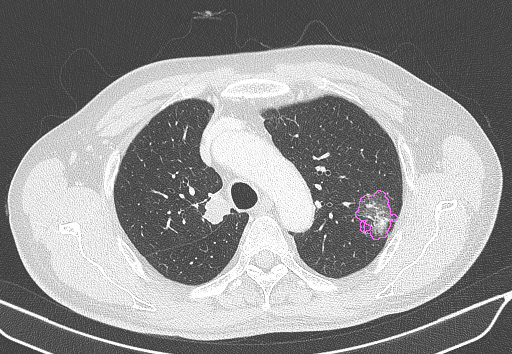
Thoracic CT, transverse slice, lung window.
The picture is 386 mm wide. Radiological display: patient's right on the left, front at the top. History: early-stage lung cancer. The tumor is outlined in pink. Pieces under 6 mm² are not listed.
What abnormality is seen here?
Two separate areas of tumor are outlined on this slice. The tumor lies in the upper left lung, surrounded by aerated lung. Part 1 measures about 36 x 31 mm. Part 2 measures about 7 x 2 mm. In keeping with the known early-stage lung cancer.